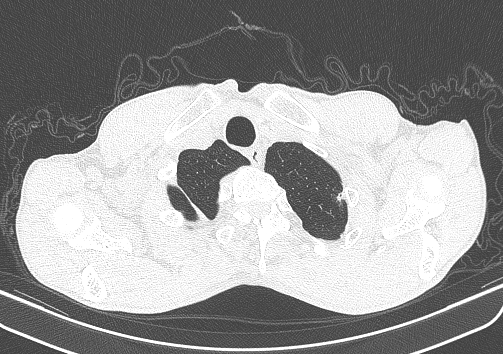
Thoracic CT, axial slice, lung window (level -650, width 1500 HU).
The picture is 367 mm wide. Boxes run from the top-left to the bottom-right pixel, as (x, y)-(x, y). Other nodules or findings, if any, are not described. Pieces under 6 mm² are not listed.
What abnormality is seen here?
A nodule is seen in the upper left lung; it measures about 10 x 5 mm here. The tumor is larger on the slices below.
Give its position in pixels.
It lies within (338, 193)-(343, 205).